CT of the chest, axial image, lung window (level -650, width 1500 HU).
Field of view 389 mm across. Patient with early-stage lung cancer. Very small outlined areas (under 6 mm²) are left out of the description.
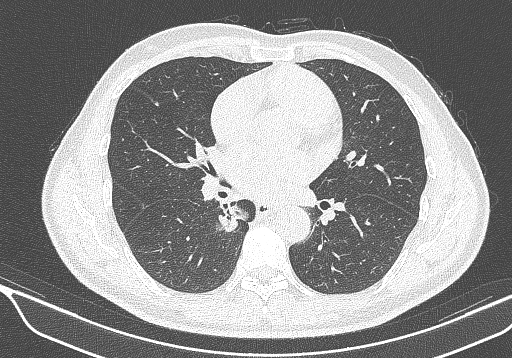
{"findings": "This slice shows a nodule in the right lung, about 27 by 18 mm.", "impression": "In keeping with the known early-stage lung cancer."}